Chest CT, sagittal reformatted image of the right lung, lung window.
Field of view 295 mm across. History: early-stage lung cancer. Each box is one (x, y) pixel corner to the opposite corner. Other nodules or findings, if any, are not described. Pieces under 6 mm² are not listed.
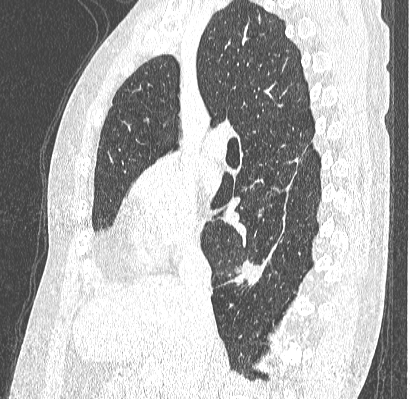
FINDINGS: This plane shows a solid lesion within the lower right lung, about 2.4 x 2.1 cm. Location on the image: (234, 259) to (263, 287).
Summary: This is the known early-stage lung cancer.